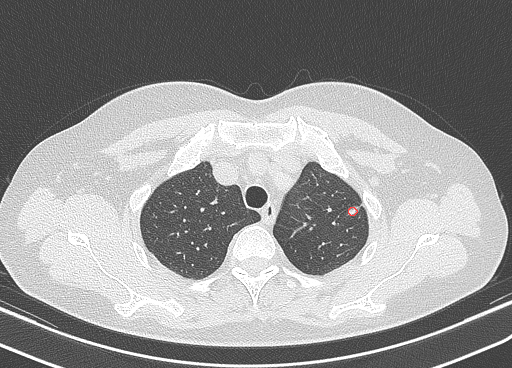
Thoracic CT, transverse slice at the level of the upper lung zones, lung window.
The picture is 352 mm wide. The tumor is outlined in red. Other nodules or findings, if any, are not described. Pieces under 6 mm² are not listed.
A lesion is seen within the upper left lung, with aerated lung around it; it measures about 6 by 5 mm here. This slice lies near the upper end of the tumor.